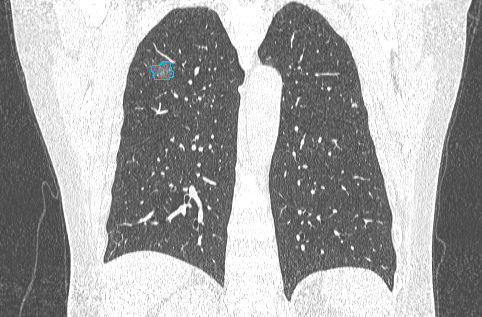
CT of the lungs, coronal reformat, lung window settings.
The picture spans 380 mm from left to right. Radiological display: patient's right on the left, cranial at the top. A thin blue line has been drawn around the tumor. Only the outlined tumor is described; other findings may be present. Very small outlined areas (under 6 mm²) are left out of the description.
On this image: This plane shows a nodule within the upper right lung, with aerated lung around it, about 18 x 16 mm.
Conclusion: Primary lung cancer should be considered.